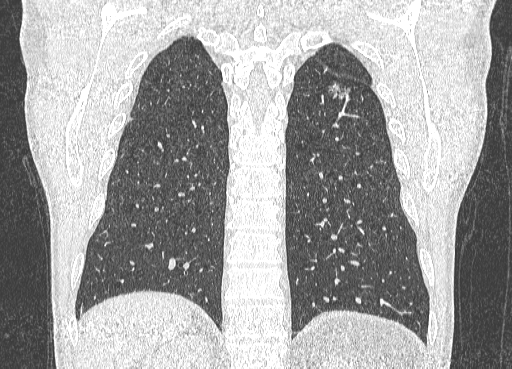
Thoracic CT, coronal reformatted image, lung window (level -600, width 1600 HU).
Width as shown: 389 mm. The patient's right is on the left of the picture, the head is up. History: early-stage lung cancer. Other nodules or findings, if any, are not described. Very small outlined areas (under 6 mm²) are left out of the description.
There is a nodule within the upper left lung, with aerated lung around it, measuring about 22 by 18 mm on this plane. This is the known early-stage lung cancer.